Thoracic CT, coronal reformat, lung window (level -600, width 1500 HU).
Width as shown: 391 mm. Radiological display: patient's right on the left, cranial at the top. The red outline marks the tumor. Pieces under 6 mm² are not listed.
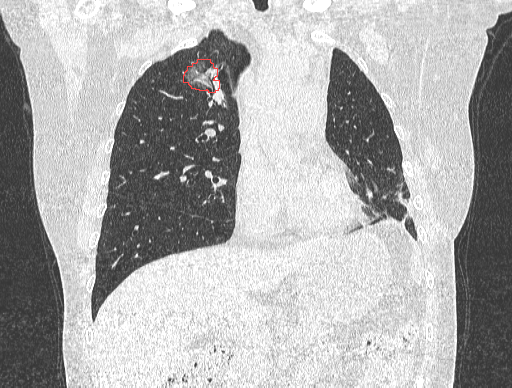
Description: There is a nodule within the upper right lung, measuring about 2.9 x 2.5 cm on this plane.
Conclusion: Concerning for primary lung cancer.